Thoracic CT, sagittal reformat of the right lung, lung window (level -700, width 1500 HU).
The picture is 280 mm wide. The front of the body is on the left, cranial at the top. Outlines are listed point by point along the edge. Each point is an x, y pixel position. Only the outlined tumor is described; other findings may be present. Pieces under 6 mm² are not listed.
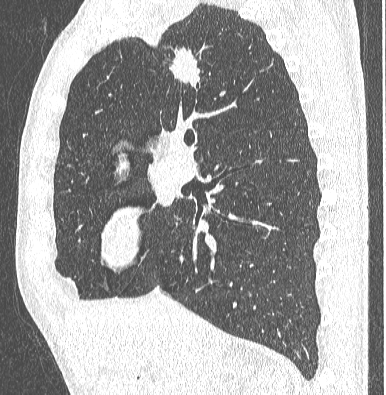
Solid nodule in the upper right lung, surrounded by aerated lung, about 31 by 21 mm in this plane. Its edge follows 182,46 187,46 190,48 194,55 196,64 200,69 200,79 196,86 192,85 186,86 184,83 181,83 179,80 176,80 175,76 170,69 170,66 173,62 173,58. Suspicious for primary lung cancer.